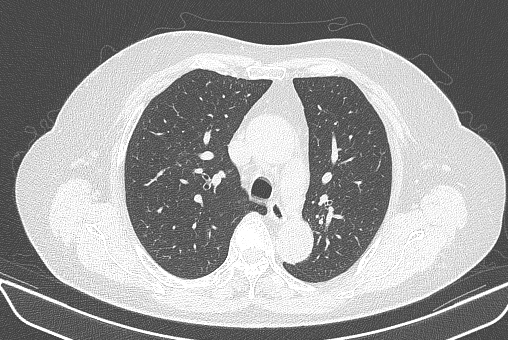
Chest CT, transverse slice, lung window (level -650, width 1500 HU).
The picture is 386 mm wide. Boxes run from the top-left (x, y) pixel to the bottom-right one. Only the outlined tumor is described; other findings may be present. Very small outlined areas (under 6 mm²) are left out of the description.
Findings: Nodule in the upper right lung, surrounded by aerated lung, about 13 x 11 mm in this plane. This slice lies near the lower end of the tumor. It lies within (176, 152) to (189, 165).